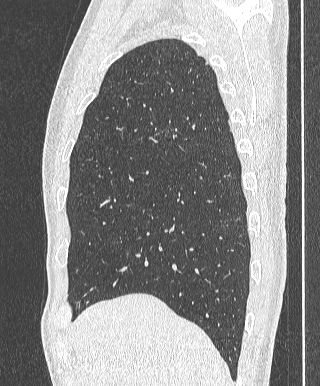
CT of the chest, sagittal reformatted image of the right lung, lung window settings.
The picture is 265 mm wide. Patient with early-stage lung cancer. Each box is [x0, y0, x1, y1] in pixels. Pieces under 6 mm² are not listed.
FINDINGS: This plane shows a nodule within the mid right lung, with aerated lung around it, about 6 by 5 mm. This plane passes near the tumor's edge. Location on the image: [165, 129, 171, 134].